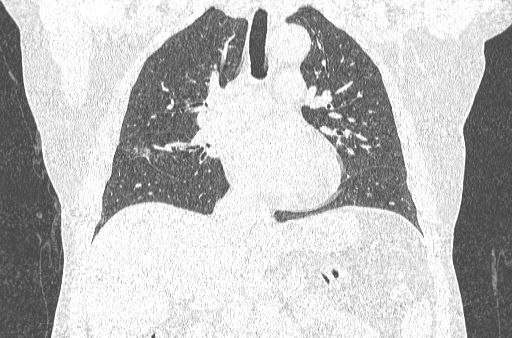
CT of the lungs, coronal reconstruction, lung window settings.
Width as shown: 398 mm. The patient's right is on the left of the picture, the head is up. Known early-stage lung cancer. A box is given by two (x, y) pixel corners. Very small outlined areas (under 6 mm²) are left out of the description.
This plane shows a nodule in the mid right lung, surrounded by aerated lung, about 15 x 12 mm. Only the margin of the tumor lies in this plane. Position: (135, 145)-(150, 160).